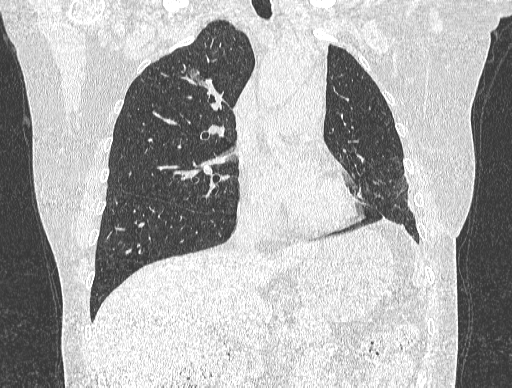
Chest CT, coronal reformatted image, lung window settings.
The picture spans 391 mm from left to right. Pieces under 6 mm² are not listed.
Nodule within the upper right lung, about 29 by 20 mm in this plane. Primary lung cancer should be considered.